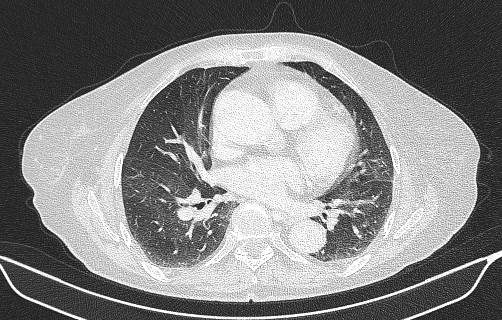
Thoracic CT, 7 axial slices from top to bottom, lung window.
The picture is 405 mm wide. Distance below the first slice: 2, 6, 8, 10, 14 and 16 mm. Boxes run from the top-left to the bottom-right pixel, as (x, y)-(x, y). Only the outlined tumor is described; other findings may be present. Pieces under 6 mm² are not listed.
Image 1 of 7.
Nodule in the right lung, about 12 x 8 mm in this plane. This slice lies near the upper end of the tumor. It lies within (186, 143)-(198, 155).
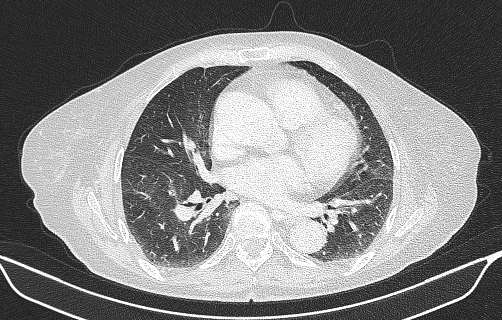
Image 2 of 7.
This slice shows a solid nodule within the lower right lung, with aerated lung around it, about 1.9 x 1.4 cm.
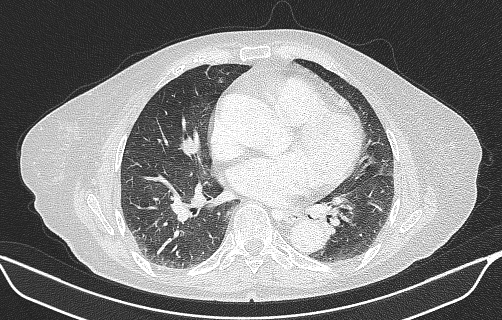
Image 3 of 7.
It measures about 24 by 17 mm on this slice.
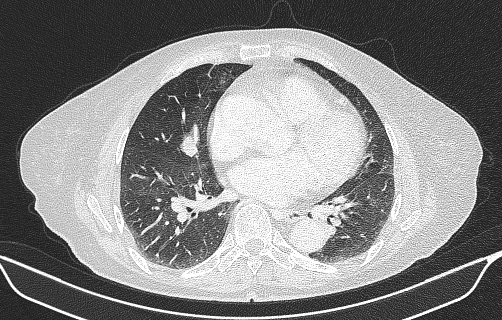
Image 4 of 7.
At this level it is about 24 by 17 mm.
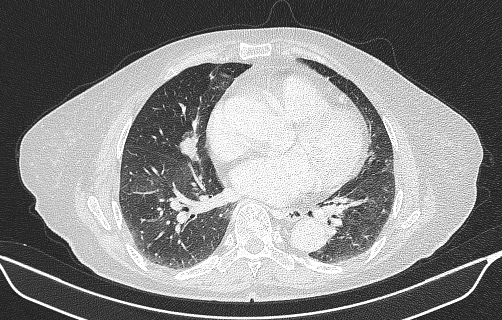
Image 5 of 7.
It measures about 2.6 x 1.7 cm on this slice.
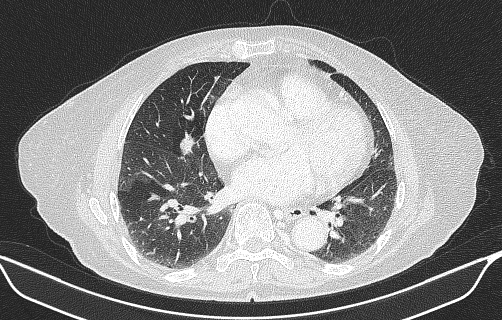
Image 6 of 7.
It measures about 22 x 16 mm on this slice.
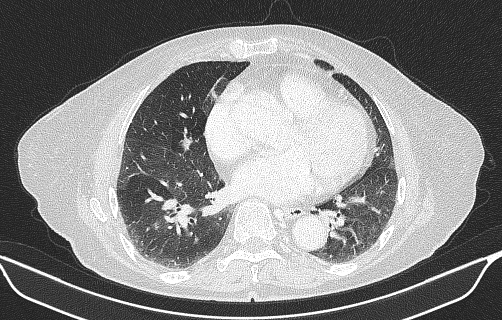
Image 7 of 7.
It measures about 2.0 x 1.3 cm on this slice.
Conclusion: Solid nodule measuring 26 by 17 mm on its widest slice and 20 mm from top to bottom, volume about 3.8 mL. Primary lung cancer should be considered.